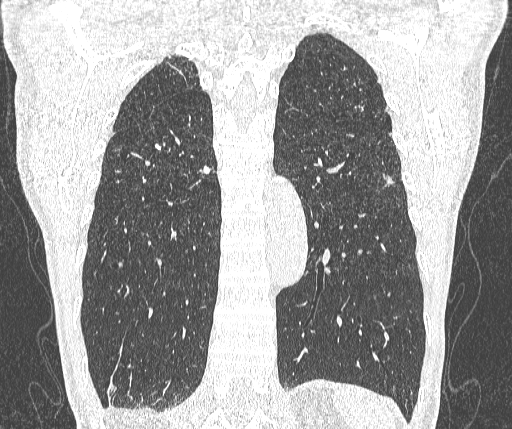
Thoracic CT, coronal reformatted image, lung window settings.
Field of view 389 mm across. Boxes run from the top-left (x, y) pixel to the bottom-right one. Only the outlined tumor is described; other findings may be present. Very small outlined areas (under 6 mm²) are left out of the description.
There is a nodule in the mid left lung, surrounded by aerated lung, measuring about 14 by 9 mm on this plane. Position: (381, 171) to (394, 186). Primary lung cancer should be considered.